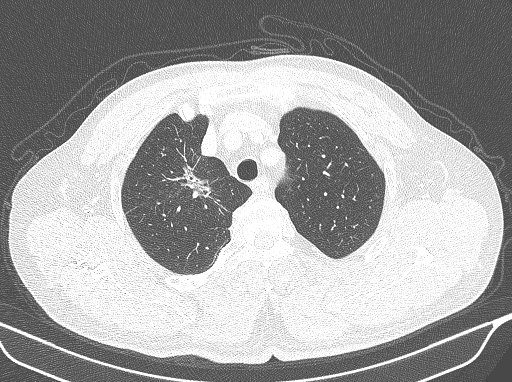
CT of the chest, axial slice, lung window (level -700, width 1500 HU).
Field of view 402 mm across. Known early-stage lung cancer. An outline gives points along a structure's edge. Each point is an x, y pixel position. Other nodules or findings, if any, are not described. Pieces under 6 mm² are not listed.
- Findings: Solid lesion within the upper right lung, with aerated lung around it, about 29 x 18 mm in this plane.
- Position: Its outline runs through 186,167 189,168 197,179 207,180 210,185 209,187 210,192 207,196 196,198 194,197 192,192 193,190 191,188 188,189 182,185 181,175 184,168.
- Impression: In keeping with the known early-stage lung cancer.